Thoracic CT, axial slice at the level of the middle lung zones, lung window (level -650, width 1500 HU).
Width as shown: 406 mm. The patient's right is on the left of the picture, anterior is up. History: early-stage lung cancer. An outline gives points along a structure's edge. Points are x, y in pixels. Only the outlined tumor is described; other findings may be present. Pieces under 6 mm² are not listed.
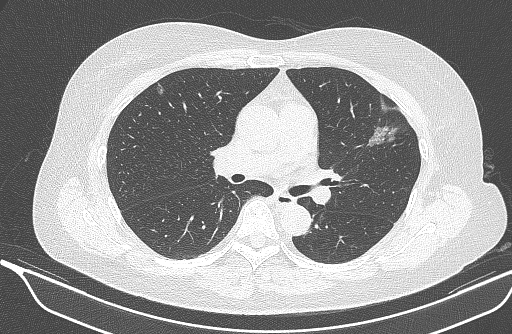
There is a lesion within the mid left lung, with aerated lung around it, measuring about 2.7 x 1.8 cm on this slice. Its outline runs through (377, 125) (380, 126) (386, 125) (388, 127) (387, 130) (389, 132) (392, 129) (392, 126) (394, 125) (397, 126) (397, 132) (393, 135) (392, 142) (390, 142) (388, 144) (385, 142) (382, 146) (378, 145) (374, 146) (370, 145) (368, 143) (368, 140) (374, 134) (373, 131). This is the known early-stage lung cancer.